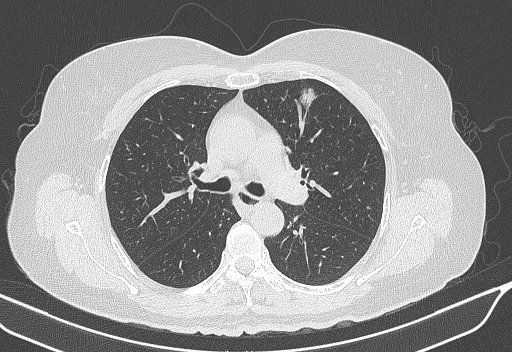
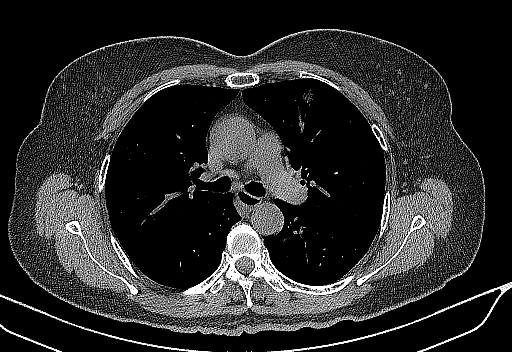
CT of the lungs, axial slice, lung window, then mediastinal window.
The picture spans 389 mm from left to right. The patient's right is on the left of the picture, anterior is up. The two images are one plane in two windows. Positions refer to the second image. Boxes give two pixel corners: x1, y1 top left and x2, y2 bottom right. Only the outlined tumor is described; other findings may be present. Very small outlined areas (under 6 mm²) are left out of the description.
{"findings": "This slice shows a nodule in the mid left lung, surrounded by aerated lung, toward the front, about 17 x 13 mm.", "position": "Its bounding box is x1=298 y1=87 x2=315 y2=108.", "impression": "Primary lung cancer should be considered."}